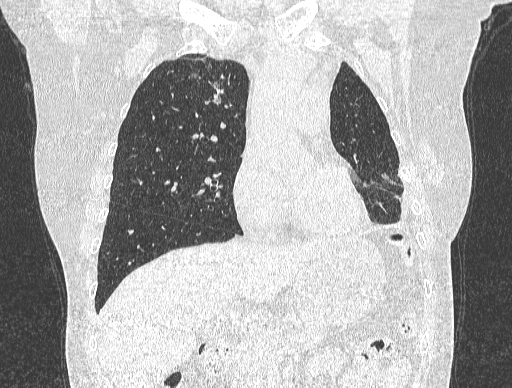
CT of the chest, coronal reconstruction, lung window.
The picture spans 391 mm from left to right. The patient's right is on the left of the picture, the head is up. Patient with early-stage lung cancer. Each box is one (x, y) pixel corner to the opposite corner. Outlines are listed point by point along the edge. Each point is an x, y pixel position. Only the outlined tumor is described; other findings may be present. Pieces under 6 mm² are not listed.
Description: The outlined tumor is cut in three separate parts on this plane. The tumor lies within the upper right lung. Part 1 measures about 14 x 9 mm. Part 2 measures about 7 by 7 mm. Part 3 measures about 6 x 6 mm. This plane passes near the tumor's edge. Part 1. Outline: 204,81 217,81 219,84 219,87 216,91 212,91 210,88 204,87 203,85. Part 2. Location on the image: (189, 72) to (196, 78). Part 3. Its edge follows 200,73 203,73 204,75 203,79 198,78.